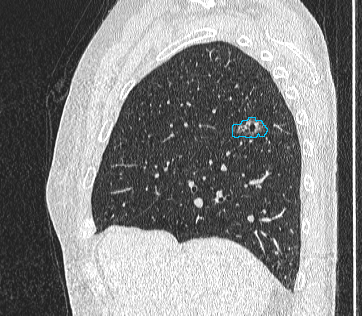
Thoracic CT, sagittal reformatted image through the right lung, lung window settings.
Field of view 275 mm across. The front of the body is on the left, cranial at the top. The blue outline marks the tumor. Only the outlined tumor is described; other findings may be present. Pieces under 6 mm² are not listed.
On this image: This plane shows a nodule in the mid right lung, surrounded by aerated lung, toward the back, about 26 x 15 mm.
Conclusion: Suspicious for primary lung cancer.